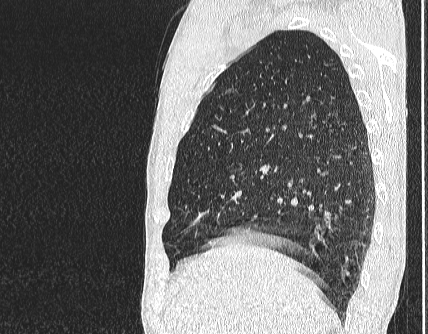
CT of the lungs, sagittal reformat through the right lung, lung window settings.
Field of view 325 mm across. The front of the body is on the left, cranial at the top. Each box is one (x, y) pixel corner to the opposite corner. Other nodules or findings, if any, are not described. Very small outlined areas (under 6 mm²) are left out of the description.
There is a nodule in the upper right lung, surrounded by aerated lung, toward the front, measuring about 11 by 9 mm on this plane. It lies within (225, 87) to (238, 98). Primary lung cancer should be considered.